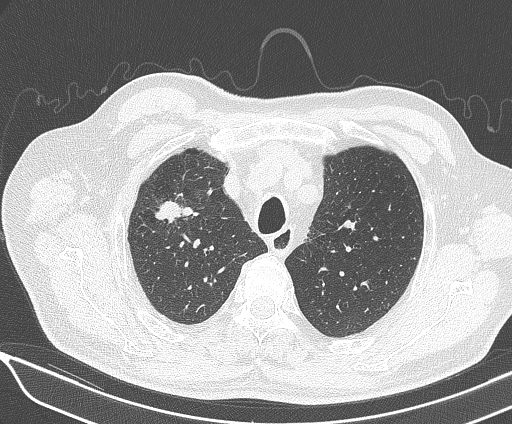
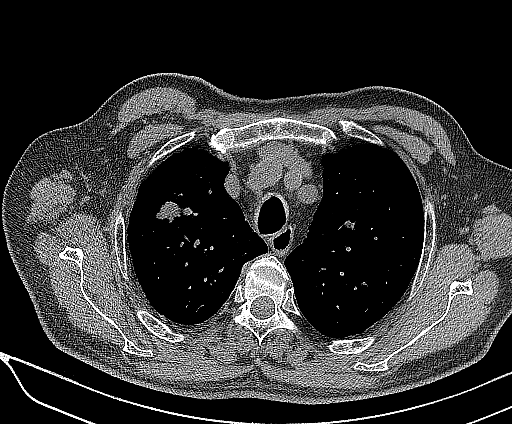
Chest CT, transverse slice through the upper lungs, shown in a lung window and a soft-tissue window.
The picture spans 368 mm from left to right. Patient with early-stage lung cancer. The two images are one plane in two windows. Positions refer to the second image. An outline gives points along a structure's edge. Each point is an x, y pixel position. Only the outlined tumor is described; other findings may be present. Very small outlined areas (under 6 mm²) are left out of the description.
There is a solid nodule within the upper right lung, with aerated lung around it, measuring about 2.1 x 1.6 cm on this slice. Its edge follows 167,201 172,201 181,206 182,208 183,207 182,213 184,215 181,218 178,218 177,216 176,221 167,221 165,219 159,220 156,216 156,211 159,210 159,205 164,204. In keeping with the known early-stage lung cancer.